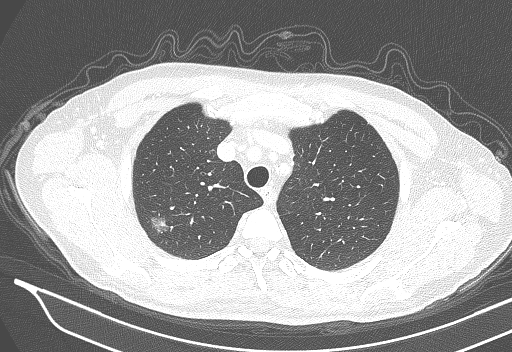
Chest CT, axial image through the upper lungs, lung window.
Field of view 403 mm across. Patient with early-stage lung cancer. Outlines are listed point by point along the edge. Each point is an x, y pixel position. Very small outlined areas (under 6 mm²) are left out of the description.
- Findings: A nodule is seen within the upper right lung, with aerated lung around it, posteriorly; it measures about 18 by 15 mm here.
- Position: Its edge follows 157,216 160,218 164,216 167,220 168,230 165,235 161,232 157,236 152,229 153,218.
- Impression: This is the known early-stage lung cancer.